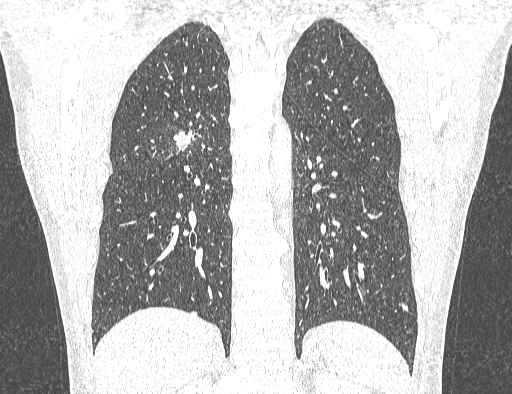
CT of the chest, coronal reconstruction, lung window (level -700, width 1500 HU).
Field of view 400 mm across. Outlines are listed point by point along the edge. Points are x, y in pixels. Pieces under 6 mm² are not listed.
Description: A lesion is seen in the mid right lung, surrounded by aerated lung; it measures about 20 by 17 mm here. This plane passes near the tumor's edge. Its edge follows 180,131 183,133 191,134 187,150 182,151 177,145 169,144 170,140 172,141 176,139.